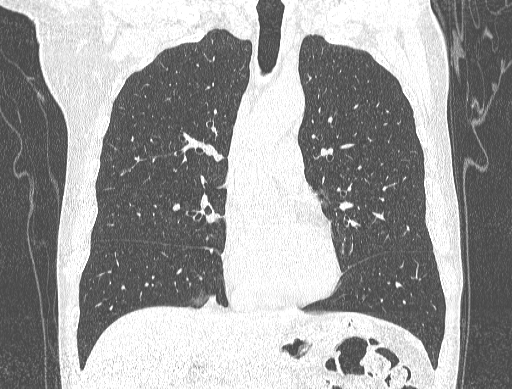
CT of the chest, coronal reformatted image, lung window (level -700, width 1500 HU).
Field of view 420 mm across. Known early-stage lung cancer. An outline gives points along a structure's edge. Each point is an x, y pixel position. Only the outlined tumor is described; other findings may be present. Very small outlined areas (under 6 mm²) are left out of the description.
This plane shows a nodule in the mid left lung, about 16 by 13 mm. Its edge follows (324, 188) (328, 190) (328, 194) (330, 195) (330, 198) (333, 200) (333, 203) (330, 205) (328, 204) (323, 205) (320, 203) (321, 196) (319, 194) (319, 191). This is the known early-stage lung cancer.